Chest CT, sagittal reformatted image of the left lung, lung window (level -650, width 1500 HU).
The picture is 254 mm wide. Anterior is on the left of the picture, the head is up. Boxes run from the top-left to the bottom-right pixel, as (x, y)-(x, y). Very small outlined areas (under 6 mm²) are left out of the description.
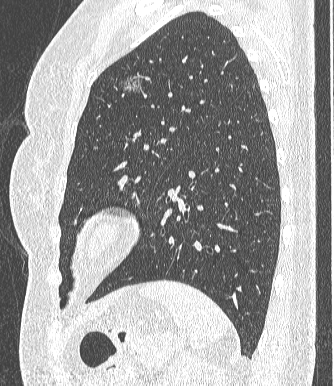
A nodule is seen in the upper left lung, surrounded by aerated lung; it measures about 20 by 20 mm here. It lies within (118, 72)-(143, 96). Primary lung cancer should be considered.